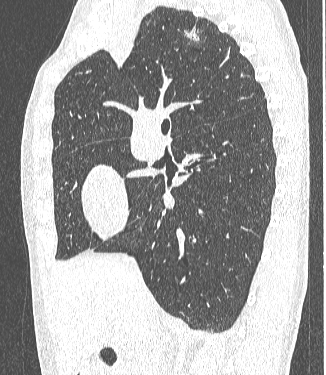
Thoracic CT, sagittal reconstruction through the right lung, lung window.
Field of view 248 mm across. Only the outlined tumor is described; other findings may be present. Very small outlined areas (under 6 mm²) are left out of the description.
FINDINGS: There is a nodule within the upper right lung, measuring about 17 x 17 mm on this plane.
Summary: Primary lung cancer should be considered.